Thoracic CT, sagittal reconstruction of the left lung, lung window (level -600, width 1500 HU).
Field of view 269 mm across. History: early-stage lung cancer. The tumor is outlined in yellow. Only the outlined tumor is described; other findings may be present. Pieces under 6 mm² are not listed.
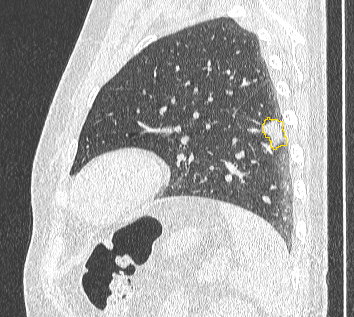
On this image: Solid nodule in the mid left lung, toward the back, about 24 by 17 mm in this plane.
Summary: In keeping with the known early-stage lung cancer.